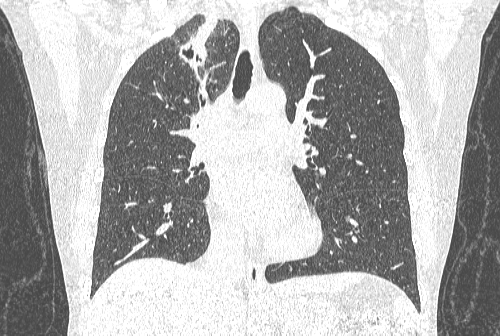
CT of the lungs, coronal reformatted image, lung window settings.
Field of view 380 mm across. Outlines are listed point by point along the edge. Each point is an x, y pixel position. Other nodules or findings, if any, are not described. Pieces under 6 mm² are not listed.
Findings: A mass is seen in the upper right lung; it measures about 41 by 23 mm here. Its outline runs through 207,18 216,21 216,30 206,38 208,56 204,63 202,66 192,67 179,56 178,51 190,40 189,33 197,34 198,29 200,33 201,25 202,28.
Summary: Primary lung cancer should be considered.